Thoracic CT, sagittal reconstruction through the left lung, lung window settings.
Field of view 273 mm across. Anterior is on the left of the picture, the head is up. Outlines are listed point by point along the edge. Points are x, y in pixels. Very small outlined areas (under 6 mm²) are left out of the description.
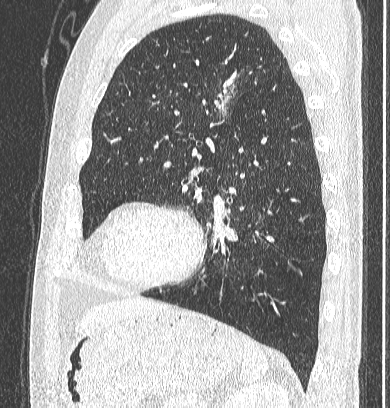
{"findings": "There is a mass within the upper left lung, with aerated lung around it, measuring about 39 by 16 mm on this plane.", "position": "234,66 239,67 242,72 242,78 234,85 237,89 237,95 232,97 232,108 229,118 221,118 219,115 220,107 217,99 217,93 219,90 218,84 227,81 227,77 232,73 232,67.", "impression": "Suspicious for primary lung cancer."}